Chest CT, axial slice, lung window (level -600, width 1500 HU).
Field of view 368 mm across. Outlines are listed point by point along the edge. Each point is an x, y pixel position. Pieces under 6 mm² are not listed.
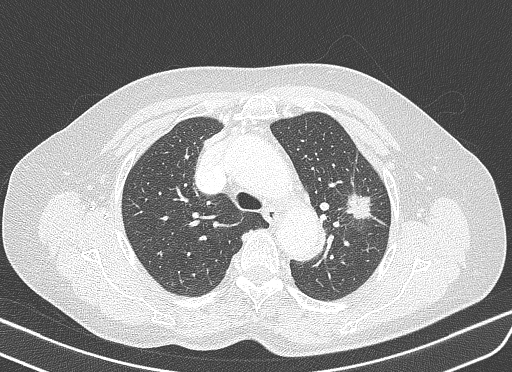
- Findings: There is a solid nodule in the upper left lung, surrounded by aerated lung, measuring about 24 by 19 mm on this slice.
- Position: Its outline runs through (351, 194) (358, 195) (363, 200) (370, 200) (371, 217) (369, 219) (356, 218) (349, 213) (346, 213) (346, 210) (348, 209) (349, 206) (346, 205) (344, 201) (346, 197) (348, 197).
- Impression: Suspicious for primary lung cancer.